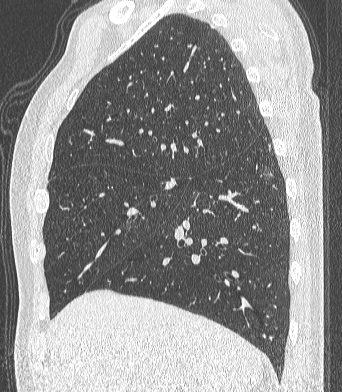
CT of the lungs, sagittal reformatted image of the right lung, lung window.
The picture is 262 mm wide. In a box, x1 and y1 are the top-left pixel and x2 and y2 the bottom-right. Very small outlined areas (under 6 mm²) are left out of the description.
Description: A nodule is seen in the mid right lung, surrounded by aerated lung, toward the back; it measures about 1.6 x 1.3 cm here. Position: x1=259 y1=163 x2=273 y2=183.
Impression: Suspicious for primary lung cancer.